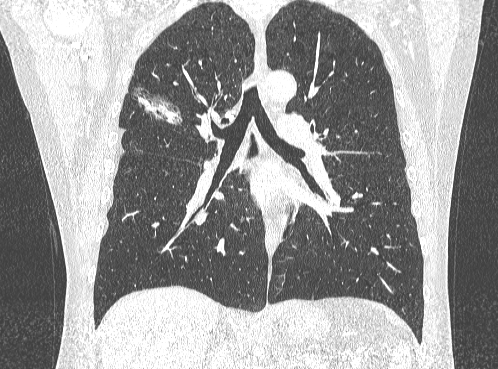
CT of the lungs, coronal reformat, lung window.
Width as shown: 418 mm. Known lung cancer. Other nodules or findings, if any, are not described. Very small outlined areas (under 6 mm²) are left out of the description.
Findings: Mass in the right lung, surrounded by aerated lung, about 5.3 x 2.6 cm in this plane.
Summary: In keeping with the known lung cancer.